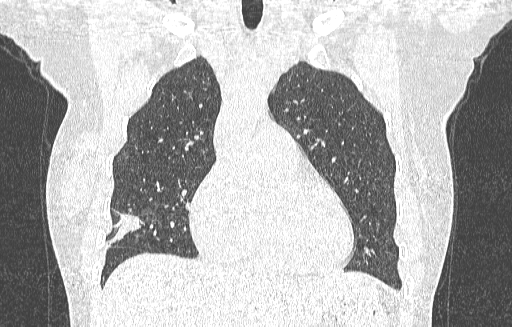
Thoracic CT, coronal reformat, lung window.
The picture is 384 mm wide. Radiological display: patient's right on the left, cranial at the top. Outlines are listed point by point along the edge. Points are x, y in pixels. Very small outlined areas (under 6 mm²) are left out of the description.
FINDINGS: A solid nodule is seen within the lower right lung, with aerated lung around it; it measures about 23 x 18 mm here. Its outline runs through 122,213 128,213 129,215 138,215 139,218 141,219 138,223 138,228 135,228 133,231 133,234 129,234 128,236 117,236 118,225 120,223 120,217.
IMPRESSION: Primary lung cancer should be considered.